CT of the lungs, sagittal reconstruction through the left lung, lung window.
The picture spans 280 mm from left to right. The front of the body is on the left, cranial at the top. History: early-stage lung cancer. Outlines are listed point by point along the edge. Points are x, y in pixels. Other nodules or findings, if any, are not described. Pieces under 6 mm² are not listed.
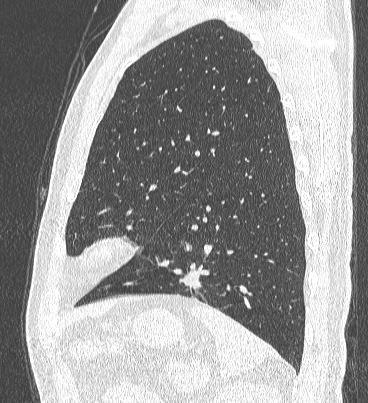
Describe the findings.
There is a solid nodule in the lower left lung, surrounded by aerated lung, measuring about 25 by 21 mm on this plane. This is the known early-stage lung cancer.
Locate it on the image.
Its edge follows (186, 266) (193, 267) (194, 269) (198, 269) (201, 266) (203, 269) (208, 271) (208, 274) (200, 276) (201, 286) (199, 289) (191, 289) (190, 287) (187, 287) (183, 285) (182, 283) (179, 283) (181, 276) (185, 273).